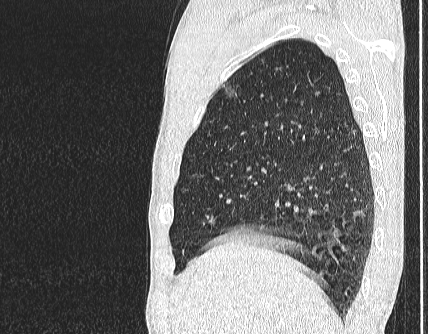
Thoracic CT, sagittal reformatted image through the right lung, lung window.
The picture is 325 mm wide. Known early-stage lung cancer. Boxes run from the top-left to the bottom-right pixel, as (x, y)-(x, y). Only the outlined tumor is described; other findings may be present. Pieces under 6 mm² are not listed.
On this image: This plane shows a pure ground-glass nodule within the upper right lung, with aerated lung around it, toward the front, about 15 by 15 mm. Location on the image: (223, 83)-(240, 98).
Conclusion: In keeping with the known early-stage lung cancer.